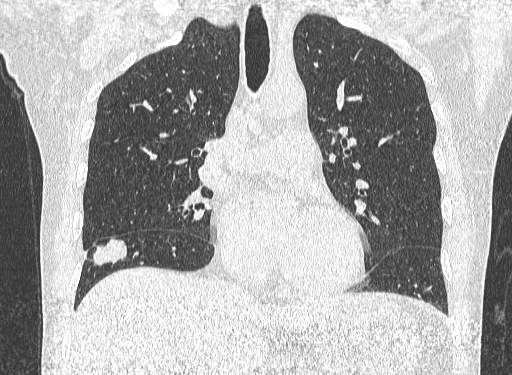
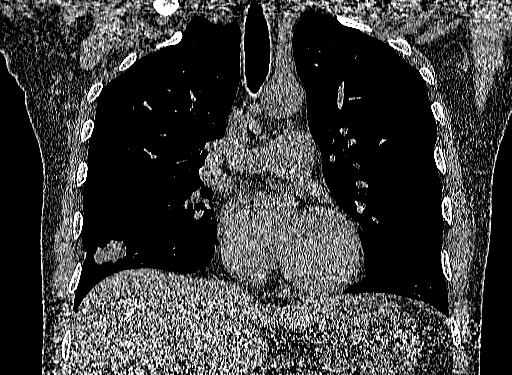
Chest CT, coronal reformat, shown in a lung window and a soft-tissue window.
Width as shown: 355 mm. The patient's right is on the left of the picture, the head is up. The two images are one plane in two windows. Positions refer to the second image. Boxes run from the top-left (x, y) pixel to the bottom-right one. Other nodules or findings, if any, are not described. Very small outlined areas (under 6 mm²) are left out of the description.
A solid nodule is seen within the lower right lung, with aerated lung around it; it measures about 2.8 x 2.0 cm here. It has a median density of about 15 HU. Location on the image: (94, 237) to (126, 266). Primary lung cancer should be considered.